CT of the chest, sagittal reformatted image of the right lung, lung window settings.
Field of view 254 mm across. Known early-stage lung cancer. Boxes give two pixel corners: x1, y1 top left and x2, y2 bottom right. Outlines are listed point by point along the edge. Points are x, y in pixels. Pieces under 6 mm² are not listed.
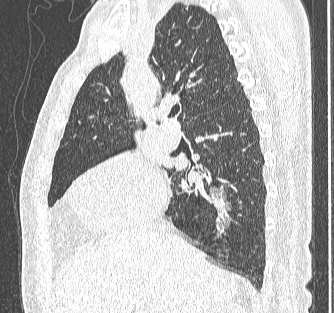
The outlined tumor is cut in two separate parts on this plane. The tumor lies within the lower right lung, with aerated lung around it, posteriorly. Part 1 measures about 2.8 x 1.8 cm. Part 2 measures about 5 by 4 mm. Part 1. Its edge follows 214,187 223,187 226,192 225,199 232,205 232,207 225,213 227,216 227,221 222,221 222,216 224,213 218,210 212,202 209,203 206,199 206,196 210,194. Part 2. Location on the image: x1=216 y1=224 x2=218 y2=229. In keeping with the known early-stage lung cancer.